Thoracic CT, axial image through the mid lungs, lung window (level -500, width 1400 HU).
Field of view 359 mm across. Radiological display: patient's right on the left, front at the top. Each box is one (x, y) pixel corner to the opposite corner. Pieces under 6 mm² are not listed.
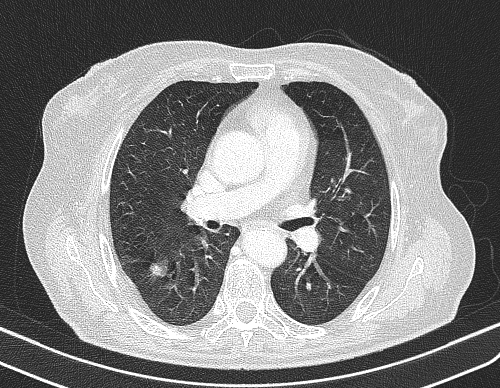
This slice shows a nodule in the mid right lung, surrounded by aerated lung, toward the back, about 1.3 x 1.0 cm. Its bounding box is (150, 263) to (167, 277). Primary lung cancer should be considered.